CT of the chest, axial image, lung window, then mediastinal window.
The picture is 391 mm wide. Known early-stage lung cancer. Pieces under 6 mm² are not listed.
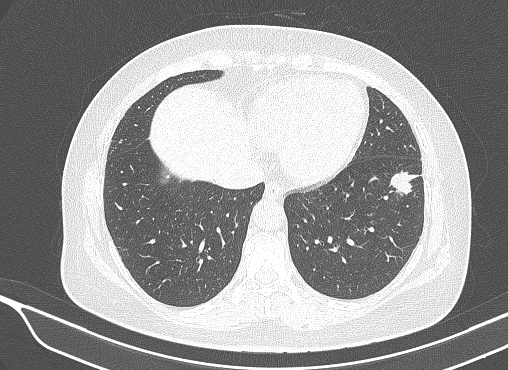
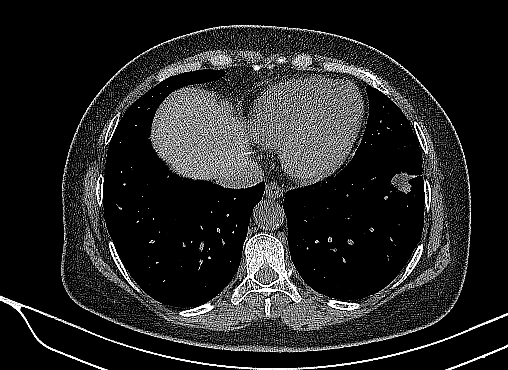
A solid nodule is seen within the lower left lung, with aerated lung around it; it measures about 23 by 18 mm here. This is the known early-stage lung cancer.